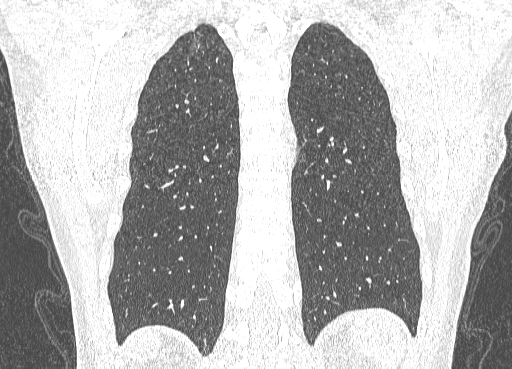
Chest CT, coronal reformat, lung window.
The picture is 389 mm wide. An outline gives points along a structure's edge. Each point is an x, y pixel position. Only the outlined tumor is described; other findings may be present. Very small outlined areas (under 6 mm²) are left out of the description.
- Findings: This plane shows a nodule in the upper right lung, surrounded by aerated lung, about 18 x 15 mm.
- Position: Its outline runs through (194, 32) (203, 33) (203, 36) (200, 38) (200, 40) (204, 45) (208, 46) (208, 49) (205, 52) (203, 52) (202, 50) (201, 52) (199, 50) (197, 52) (195, 49) (193, 50) (191, 49) (191, 46) (193, 44).
- Impression: Suspicious for primary lung cancer.